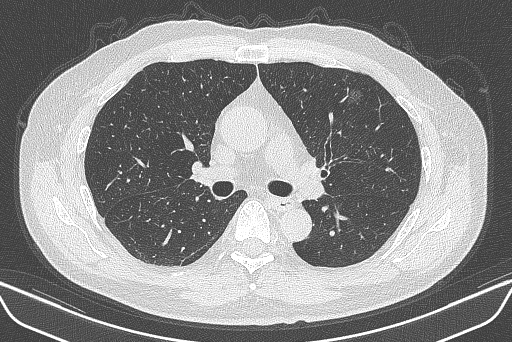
CT of the chest, series of 6 axial images, cranial to caudal, lung window settings.
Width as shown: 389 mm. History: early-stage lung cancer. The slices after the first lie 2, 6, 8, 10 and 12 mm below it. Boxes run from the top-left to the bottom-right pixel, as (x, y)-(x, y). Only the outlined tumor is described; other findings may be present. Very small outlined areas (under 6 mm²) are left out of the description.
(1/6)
Nodule within the mid left lung, with aerated lung around it, toward the front, about 15 x 12 mm in this plane. Its bounding box is (347, 89)-(364, 106).
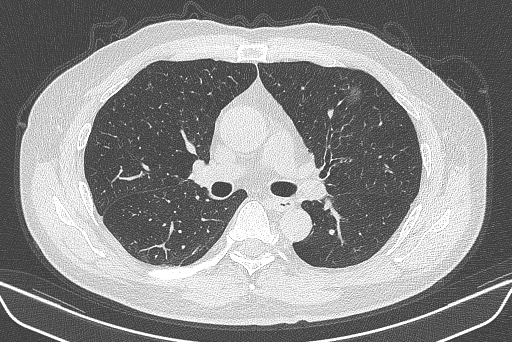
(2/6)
It measures about 2.1 x 1.4 cm on this slice. It lies within (345, 81)-(363, 107).
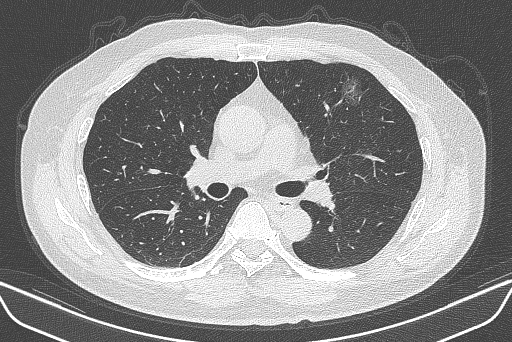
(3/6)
It measures about 2.4 x 1.8 cm on this slice. Location on the image: (341, 76)-(363, 107).
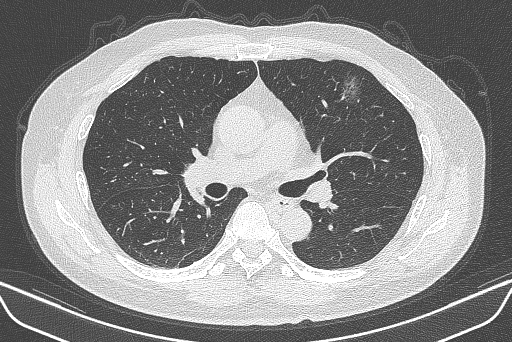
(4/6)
At this level it is about 24 by 17 mm. Its bounding box is (341, 75)-(362, 106).
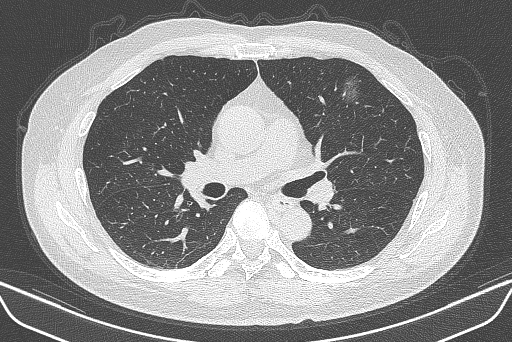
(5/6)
At this level it is about 23 by 14 mm. Location on the image: (342, 76)-(360, 105).
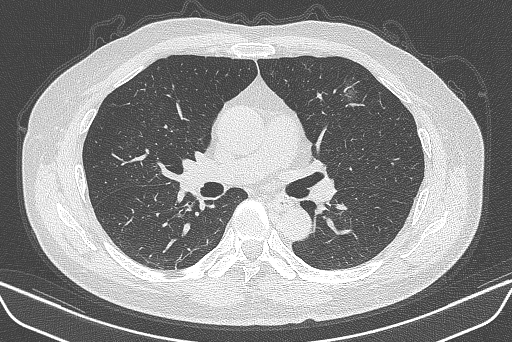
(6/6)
It measures about 20 x 14 mm on this slice. Its bounding box is (343, 78)-(359, 103).
Summary: The ground-glass nodule measures 24 by 17 mm at its widest and spans 19 mm craniocaudally. This is the known early-stage lung cancer.